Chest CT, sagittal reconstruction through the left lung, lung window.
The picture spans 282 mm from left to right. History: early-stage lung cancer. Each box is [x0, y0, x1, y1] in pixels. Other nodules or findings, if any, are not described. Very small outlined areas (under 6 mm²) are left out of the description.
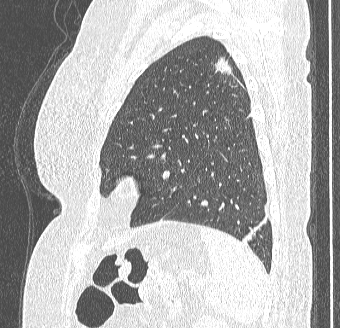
FINDINGS: Solid nodule within the upper left lung, with aerated lung around it, toward the back, about 21 by 15 mm in this plane. Its bounding box is [214, 54, 232, 77].
IMPRESSION: In keeping with the known early-stage lung cancer.